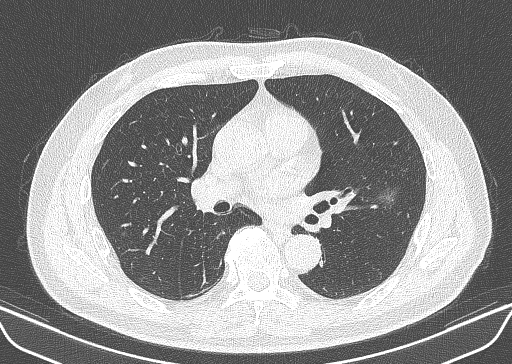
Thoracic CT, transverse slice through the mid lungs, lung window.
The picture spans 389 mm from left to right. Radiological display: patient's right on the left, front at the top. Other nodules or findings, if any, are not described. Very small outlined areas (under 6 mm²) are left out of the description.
A ground-glass nodule is seen within the mid left lung, with aerated lung around it; it measures about 1.7 x 1.5 cm here. Concerning for primary lung cancer.